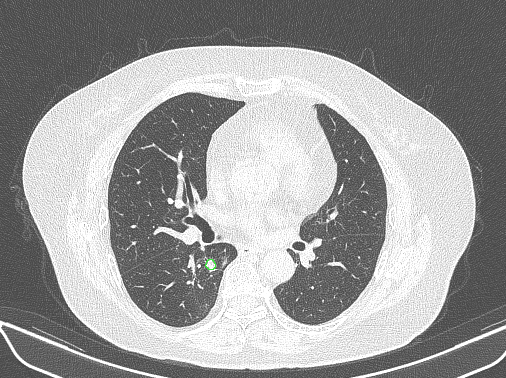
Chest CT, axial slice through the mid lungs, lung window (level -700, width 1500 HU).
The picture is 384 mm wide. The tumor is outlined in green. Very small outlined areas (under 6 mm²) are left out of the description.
Lesion in the mid right lung, toward the back, about 7 by 7 mm in this plane. This slice lies near the upper end of the tumor.